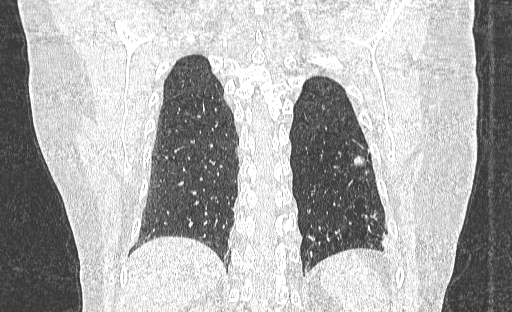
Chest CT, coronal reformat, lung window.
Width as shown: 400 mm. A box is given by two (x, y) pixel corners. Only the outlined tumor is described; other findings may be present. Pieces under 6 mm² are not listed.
FINDINGS: Lesion in the left lung, surrounded by aerated lung, about 11 x 10 mm in this plane. Only the margin of the tumor lies in this plane. Location on the image: (354, 154)-(365, 165).